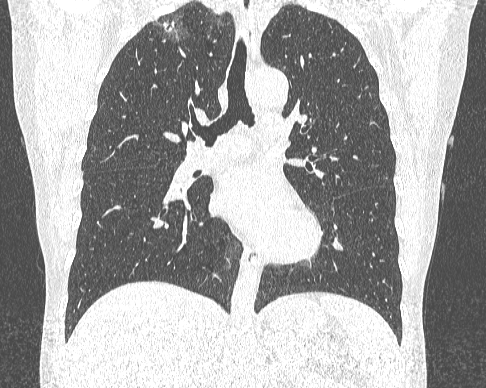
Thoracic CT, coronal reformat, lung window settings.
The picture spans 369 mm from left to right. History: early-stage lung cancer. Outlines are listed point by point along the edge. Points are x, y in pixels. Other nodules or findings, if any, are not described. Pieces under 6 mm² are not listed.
This plane shows a mass within the upper right lung, about 30 x 28 mm. Its outline runs through (181, 12) (185, 12) (188, 16) (185, 24) (183, 25) (183, 28) (189, 34) (188, 38) (181, 42) (175, 41) (165, 42) (160, 40) (157, 36) (158, 30) (154, 27) (153, 22) (156, 22) (159, 18) (162, 20) (166, 14). This is the known early-stage lung cancer.